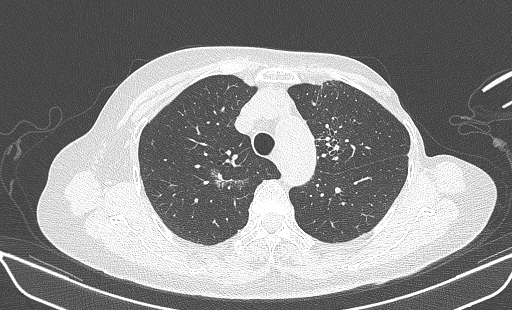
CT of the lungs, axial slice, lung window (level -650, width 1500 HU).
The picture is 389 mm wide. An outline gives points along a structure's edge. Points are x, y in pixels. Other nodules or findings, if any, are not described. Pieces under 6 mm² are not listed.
There is a mass within the right lung, measuring about 31 x 15 mm on this slice. Its outline runs through 212,168 215,168 222,179 226,182 228,180 234,179 242,180 244,178 247,178 248,184 245,184 242,187 239,187 237,185 227,186 225,184 222,187 219,187 211,172. Primary lung cancer should be considered.